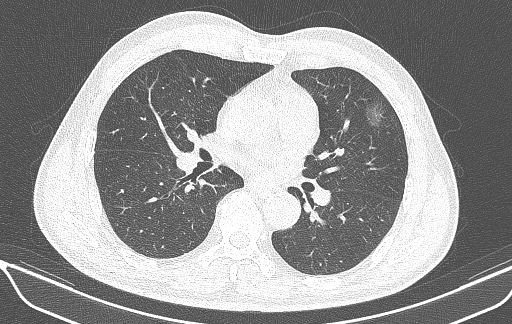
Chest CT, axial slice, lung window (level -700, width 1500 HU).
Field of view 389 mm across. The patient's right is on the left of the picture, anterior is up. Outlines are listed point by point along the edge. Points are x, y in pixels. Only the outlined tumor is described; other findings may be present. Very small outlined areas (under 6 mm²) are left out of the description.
FINDINGS: This slice shows a nodule within the mid left lung, with aerated lung around it, toward the front, about 2.7 x 1.7 cm. Outline: 374,102 378,104 382,103 384,105 386,109 385,115 386,117 384,121 389,124 386,131 379,136 375,134 376,129 370,126 371,120 373,118 368,117 366,115 369,108.
Impression: Concerning for primary lung cancer.